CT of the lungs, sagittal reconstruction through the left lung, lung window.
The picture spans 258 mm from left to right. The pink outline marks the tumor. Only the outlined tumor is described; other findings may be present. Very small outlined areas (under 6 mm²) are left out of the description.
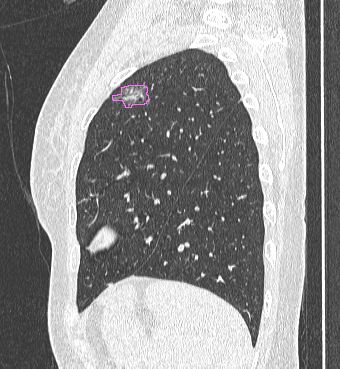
- Findings: A nodule is seen in the upper left lung, surrounded by aerated lung; it measures about 2.7 x 1.6 cm here.
- Impression: Concerning for primary lung cancer.